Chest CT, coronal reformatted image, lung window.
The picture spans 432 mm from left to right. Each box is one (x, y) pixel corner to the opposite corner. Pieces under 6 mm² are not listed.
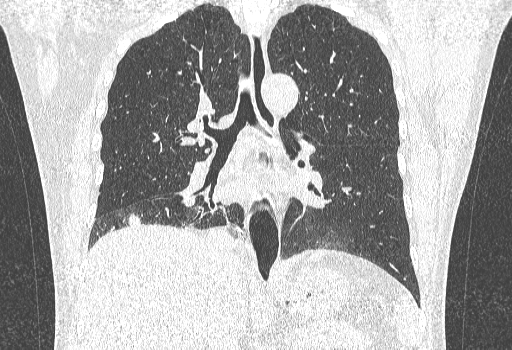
Findings: There is a lesion in the lower right lung, measuring about 14 by 13 mm on this plane. This plane passes near the tumor's edge. Position: (126, 211) to (139, 224).